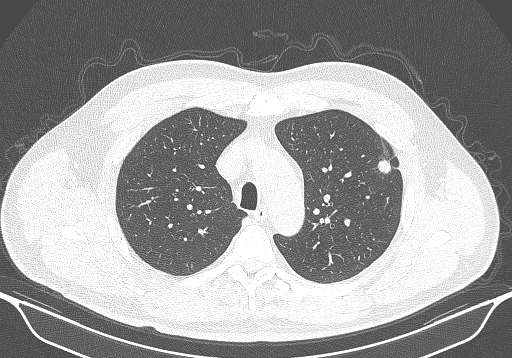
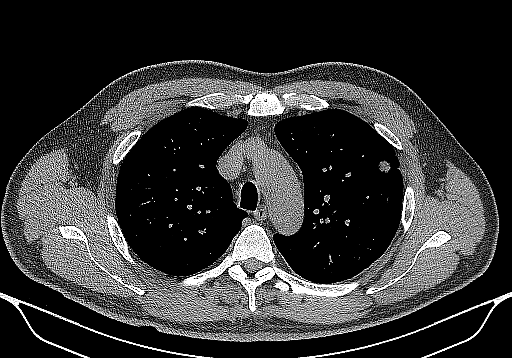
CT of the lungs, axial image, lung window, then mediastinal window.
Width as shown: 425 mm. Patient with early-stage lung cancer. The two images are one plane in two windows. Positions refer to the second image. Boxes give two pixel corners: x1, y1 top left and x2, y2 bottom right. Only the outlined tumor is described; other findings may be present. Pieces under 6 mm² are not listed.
Solid nodule in the upper left lung, surrounded by aerated lung, about 1.4 x 1.2 cm in this plane. Its bounding box is x1=378 y1=159 x2=391 y2=175. This is the known early-stage lung cancer.